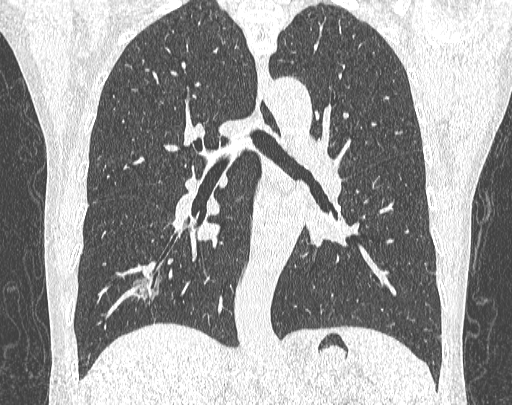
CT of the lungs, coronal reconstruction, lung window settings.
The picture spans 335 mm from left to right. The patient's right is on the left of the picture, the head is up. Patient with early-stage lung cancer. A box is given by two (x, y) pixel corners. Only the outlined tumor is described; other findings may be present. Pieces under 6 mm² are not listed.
On this image: Nodule in the lower right lung, about 2.3 x 1.8 cm in this plane. Position: (130, 274)-(160, 300).
Summary: This is the known early-stage lung cancer.